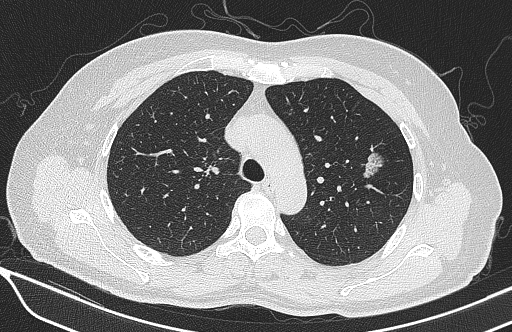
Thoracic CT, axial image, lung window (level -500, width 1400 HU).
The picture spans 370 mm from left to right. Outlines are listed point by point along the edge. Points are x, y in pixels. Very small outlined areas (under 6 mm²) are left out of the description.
{"findings": "There is a nodule within the left lung, with aerated lung around it, measuring about 21 x 15 mm on this slice.", "position": "Its edge follows 375,153 378,153 382,156 383,166 379,173 364,178 363,175 365,171 363,167 363,163 367,161 368,156.", "impression": "Concerning for primary lung cancer."}